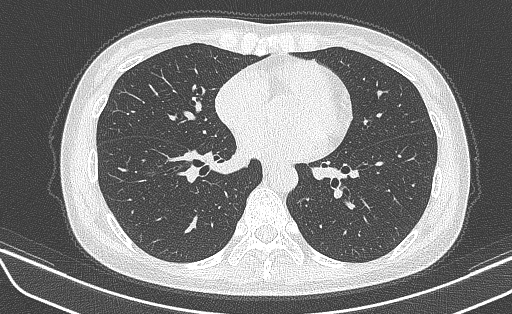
CT of the lungs, axial slice, lung window.
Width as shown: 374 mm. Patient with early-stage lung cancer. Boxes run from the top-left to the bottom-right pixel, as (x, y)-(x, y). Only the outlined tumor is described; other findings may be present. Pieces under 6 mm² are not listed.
{"findings": "This slice shows a nodule in the right lung, surrounded by aerated lung, about 10 by 5 mm. The tumor is larger on the slices above.", "position": "It lies within (146, 170)-(158, 176)."}